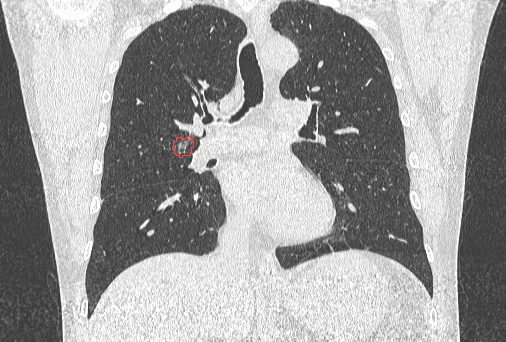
CT of the lungs, coronal reformatted image, lung window settings.
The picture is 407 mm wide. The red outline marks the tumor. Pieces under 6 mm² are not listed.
On this image: There is a nodule in the mid right lung, surrounded by aerated lung, measuring about 18 by 16 mm on this plane.
Conclusion: Concerning for primary lung cancer.